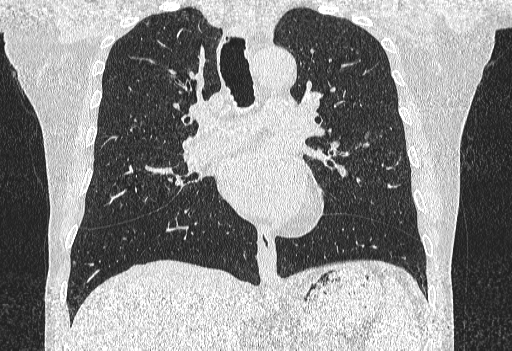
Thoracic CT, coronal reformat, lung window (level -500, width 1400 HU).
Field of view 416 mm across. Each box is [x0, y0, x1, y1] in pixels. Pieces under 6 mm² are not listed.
{"findings": "The outlined tumor is cut in two separate parts on this plane. The tumor lies within the mid left lung, with aerated lung around it. Part 1 measures about 14 by 12 mm. Part 2 measures about 4 by 4 mm.", "position": "Part 1. Its bounding box is [363, 132, 375, 148]. Part 2. Position: [377, 134, 379, 137].", "impression": "Concerning for primary lung cancer."}